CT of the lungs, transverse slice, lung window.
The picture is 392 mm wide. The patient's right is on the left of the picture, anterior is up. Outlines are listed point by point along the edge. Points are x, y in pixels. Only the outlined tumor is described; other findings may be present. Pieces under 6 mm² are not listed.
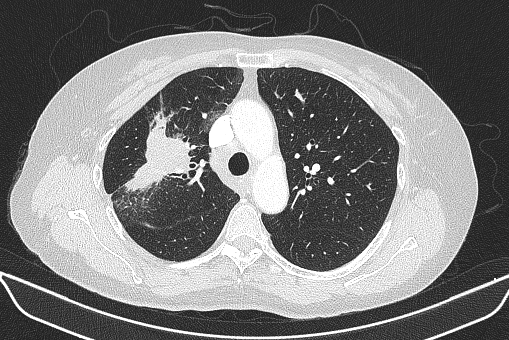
On this image: This slice shows a solid mass within the right lung, with aerated lung around it, about 61 x 41 mm. Outline: 160,118 168,123 169,138 175,137 189,143 184,148 190,160 183,168 181,177 174,178 170,174 145,189 132,190 127,181 137,174 139,166 147,157 146,136 149,124.
Impression: Suspicious for primary lung cancer.